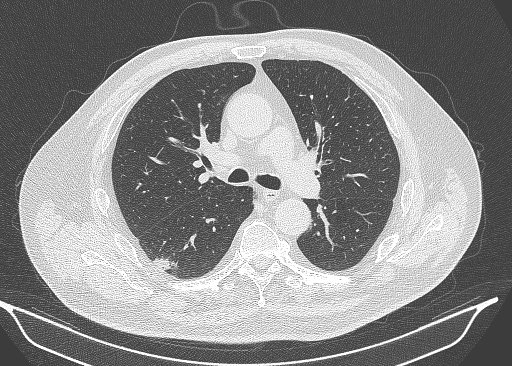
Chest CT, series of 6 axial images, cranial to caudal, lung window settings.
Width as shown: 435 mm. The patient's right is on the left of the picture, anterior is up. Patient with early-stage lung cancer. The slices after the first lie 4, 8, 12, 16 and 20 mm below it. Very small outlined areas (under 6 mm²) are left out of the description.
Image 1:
A lesion is seen within the mid right lung, posteriorly; it measures about 2.2 x 1.2 cm here.
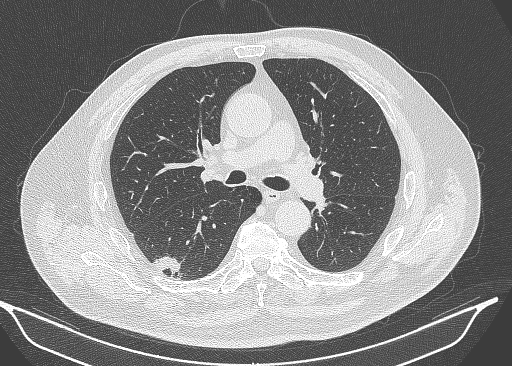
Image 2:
The solid lesion measures about 2.4 x 1.5 cm here.
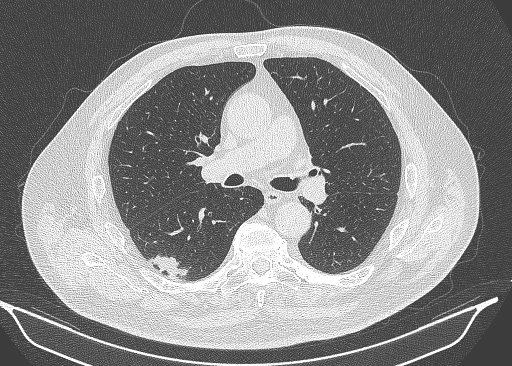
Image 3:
At this level it is about 36 x 16 mm.
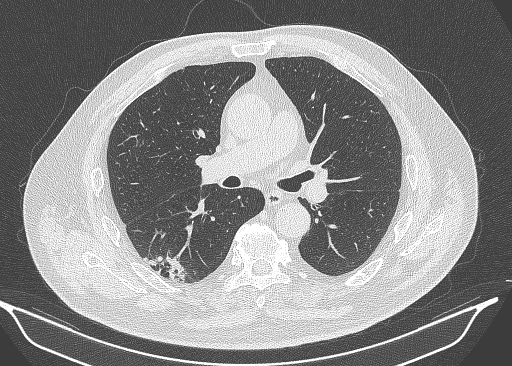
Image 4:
At this level it is about 31 by 20 mm.
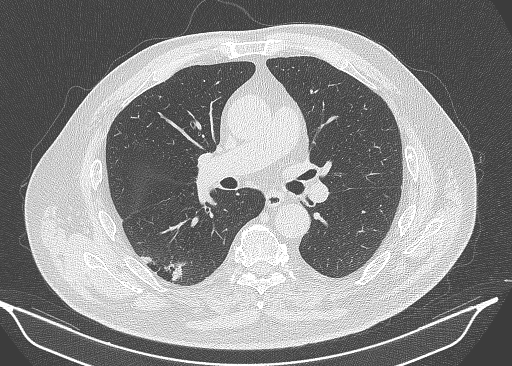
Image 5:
This slice shows a lesion in the mid right lung, surrounded by aerated lung, posteriorly, about 18 by 14 mm.
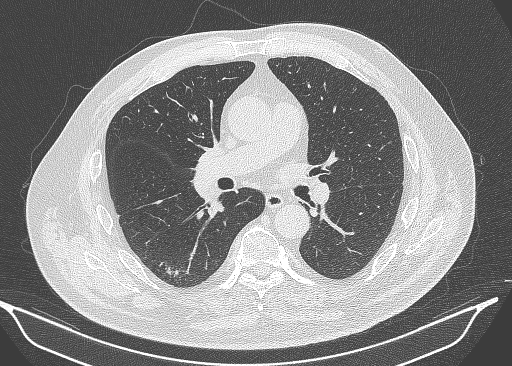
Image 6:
It measures about 15 by 11 mm on this slice. This slice lies near the lower end of the tumor.
Conclusion: The solid mass measures 36 by 16 mm at its widest and spans 25 mm craniocaudally. In keeping with the known early-stage lung cancer.